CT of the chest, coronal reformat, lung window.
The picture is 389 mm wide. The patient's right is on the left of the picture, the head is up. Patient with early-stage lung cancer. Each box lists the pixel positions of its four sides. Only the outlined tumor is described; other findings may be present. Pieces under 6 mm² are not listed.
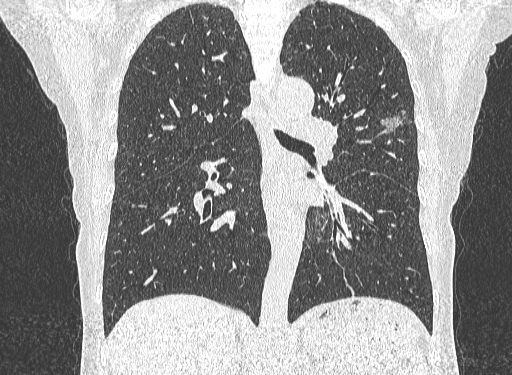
A nodule is seen within the left lung, with aerated lung around it; it measures about 18 by 16 mm here. Location on the image: left=381, top=115, right=402, bottom=132. This is the known early-stage lung cancer.